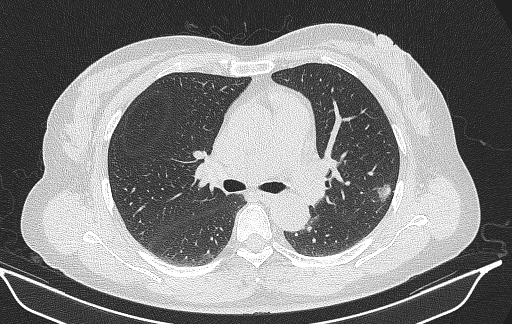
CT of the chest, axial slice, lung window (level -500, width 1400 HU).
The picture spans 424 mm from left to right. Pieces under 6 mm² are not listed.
Description: This slice shows a solid nodule in the left lung, about 18 x 14 mm.
IMPRESSION: Primary lung cancer should be considered.